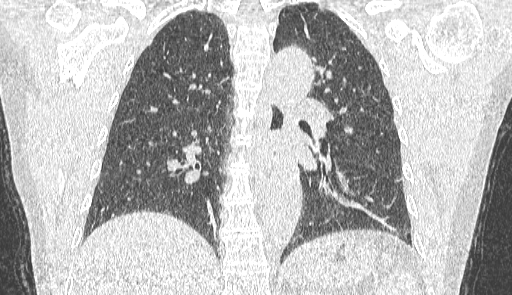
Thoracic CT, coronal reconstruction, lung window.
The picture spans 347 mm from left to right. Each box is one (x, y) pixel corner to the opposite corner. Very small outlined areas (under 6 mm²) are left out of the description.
FINDINGS: Nodule in the mid left lung, surrounded by aerated lung, about 7 by 6 mm in this plane. It lies within (346, 125) to (353, 133).
Impression: Primary lung cancer should be considered.